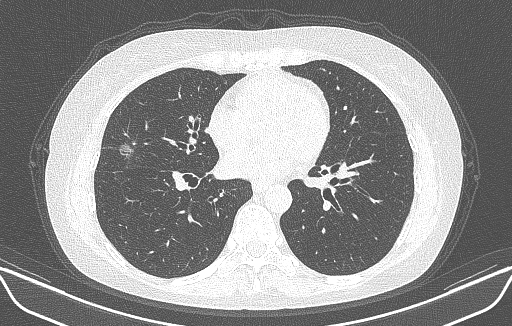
Chest CT, transverse slice, lung window.
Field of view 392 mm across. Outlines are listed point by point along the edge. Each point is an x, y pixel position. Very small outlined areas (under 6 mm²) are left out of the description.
A nodule is seen in the right lung, surrounded by aerated lung; it measures about 16 x 14 mm here. Its outline runs through (130, 140) (133, 140) (136, 143) (136, 146) (133, 148) (135, 150) (135, 155) (134, 156) (120, 155) (119, 153) (120, 145). Concerning for primary lung cancer.